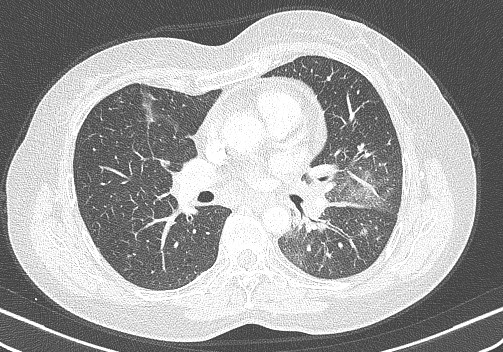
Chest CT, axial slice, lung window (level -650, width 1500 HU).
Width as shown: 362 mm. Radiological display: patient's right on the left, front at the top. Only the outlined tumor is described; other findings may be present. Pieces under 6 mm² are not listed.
{"findings": "A lesion is seen within the mid left lung, toward the back; it measures about 1.6 x 1.4 cm here. The tumor is larger on the slices below."}